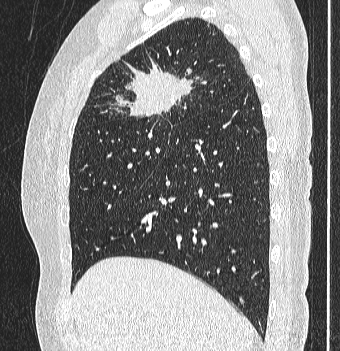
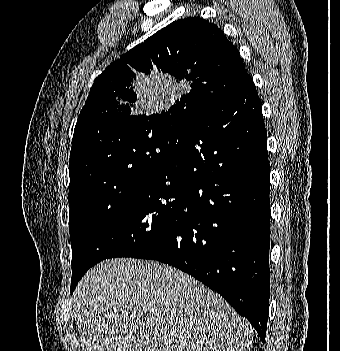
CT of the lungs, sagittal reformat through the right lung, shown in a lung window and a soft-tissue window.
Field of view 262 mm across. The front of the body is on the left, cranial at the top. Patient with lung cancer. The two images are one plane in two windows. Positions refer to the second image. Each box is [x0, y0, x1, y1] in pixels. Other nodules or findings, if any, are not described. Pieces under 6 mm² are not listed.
On this image: There is a solid mass in the upper right lung, surrounded by aerated lung, measuring about 5.5 x 3.8 cm on this plane. It has a median density of about 35 HU. It lies within [119, 69, 188, 116].
Impression: This is the known lung cancer.